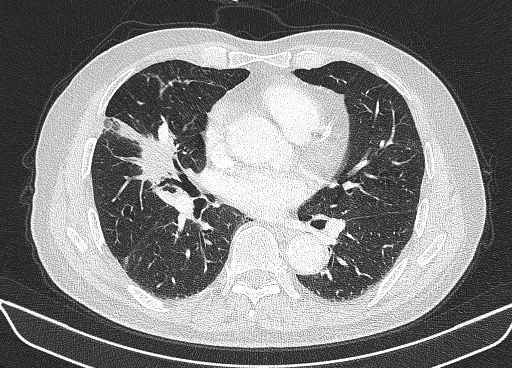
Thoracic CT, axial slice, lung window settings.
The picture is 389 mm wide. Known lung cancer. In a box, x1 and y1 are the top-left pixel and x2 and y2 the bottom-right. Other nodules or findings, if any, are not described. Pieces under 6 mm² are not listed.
Description: This slice shows a solid mass in the right lung, about 45 by 41 mm. It lies within x1=138 y1=127 x2=178 y2=181.
Conclusion: In keeping with the known lung cancer.